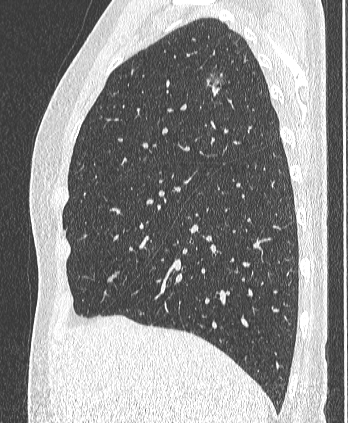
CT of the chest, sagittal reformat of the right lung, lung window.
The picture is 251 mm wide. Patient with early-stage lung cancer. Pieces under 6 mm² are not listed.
FINDINGS: Nodule in the upper right lung, surrounded by aerated lung, about 16 x 14 mm in this plane.
IMPRESSION: This is the known early-stage lung cancer.